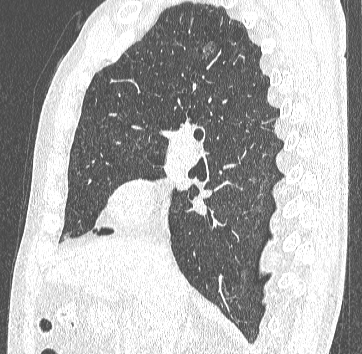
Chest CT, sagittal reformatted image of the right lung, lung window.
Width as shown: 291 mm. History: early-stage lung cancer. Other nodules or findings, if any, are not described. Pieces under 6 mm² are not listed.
Findings: There is a ground-glass nodule in the upper right lung, surrounded by aerated lung, measuring about 17 x 15 mm on this plane.
Conclusion: In keeping with the known early-stage lung cancer.